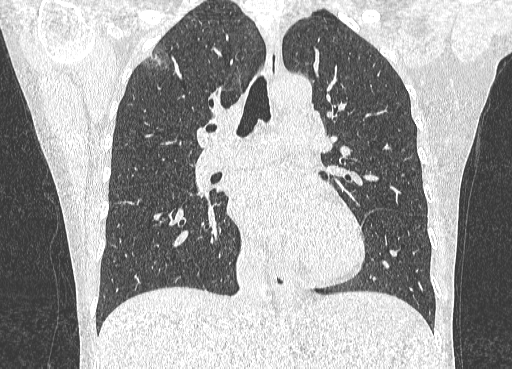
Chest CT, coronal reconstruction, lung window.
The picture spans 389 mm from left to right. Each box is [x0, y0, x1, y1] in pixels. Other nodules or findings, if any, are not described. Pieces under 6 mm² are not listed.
There is a nodule in the upper right lung, measuring about 22 x 21 mm on this plane. Its bounding box is [144, 46, 170, 70]. Primary lung cancer should be considered.